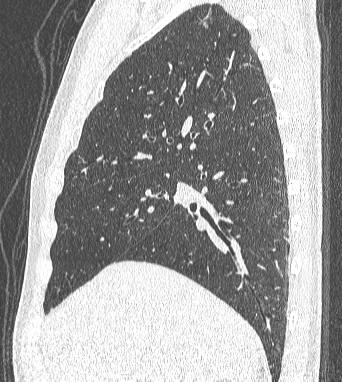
CT of the lungs, sagittal reformatted image through the right lung, lung window (level -650, width 1500 HU).
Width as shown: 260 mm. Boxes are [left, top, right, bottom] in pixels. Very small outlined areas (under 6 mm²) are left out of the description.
- Findings: Nodule within the upper right lung, with aerated lung around it, about 1.4 x 1.0 cm in this plane.
- Position: Its bounding box is [198, 12, 210, 27].
- Impression: Suspicious for primary lung cancer.